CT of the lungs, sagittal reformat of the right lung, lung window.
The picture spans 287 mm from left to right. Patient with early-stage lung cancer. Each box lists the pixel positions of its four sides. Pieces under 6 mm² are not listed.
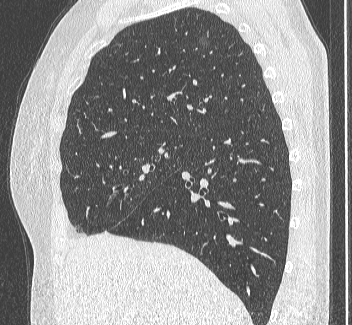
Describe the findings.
Lesion within the upper right lung, with aerated lung around it, about 16 by 15 mm in this plane. This is the known early-stage lung cancer.
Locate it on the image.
Its bounding box is left=196, top=32, right=214, bottom=51.